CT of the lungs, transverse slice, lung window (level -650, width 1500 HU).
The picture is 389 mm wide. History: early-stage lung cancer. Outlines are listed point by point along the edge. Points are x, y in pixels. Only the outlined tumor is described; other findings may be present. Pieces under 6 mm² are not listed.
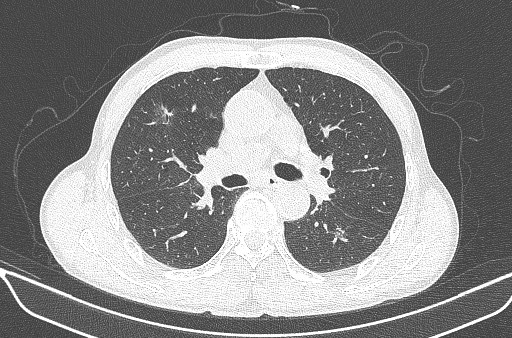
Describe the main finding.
This slice shows a lesion within the mid right lung, with aerated lung around it, toward the front, about 2.0 x 1.9 cm. This is the known early-stage lung cancer.
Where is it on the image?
Its edge follows 161,104 171,107 177,114 173,118 174,120 170,126 158,124 153,120 156,116 156,110.